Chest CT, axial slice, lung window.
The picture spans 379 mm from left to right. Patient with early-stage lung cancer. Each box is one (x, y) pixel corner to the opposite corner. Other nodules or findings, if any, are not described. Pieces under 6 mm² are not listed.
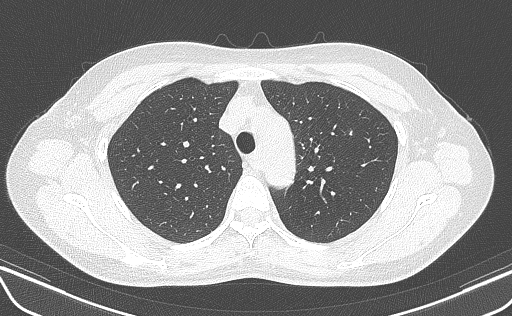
There is a nodule within the upper left lung, with aerated lung around it, measuring about 11 by 8 mm on this slice. This slice lies near the upper end of the tumor. Position: (345, 125) to (355, 138).